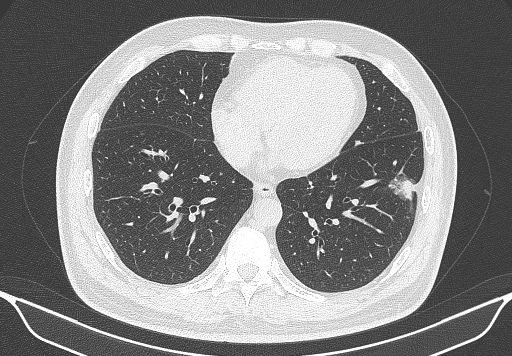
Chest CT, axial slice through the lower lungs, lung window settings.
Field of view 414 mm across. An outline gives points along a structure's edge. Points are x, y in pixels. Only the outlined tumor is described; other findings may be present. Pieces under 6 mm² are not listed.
On this image: This slice shows a nodule within the lower left lung, with aerated lung around it, about 24 by 21 mm. Its outline runs through 400,174 403,174 411,179 414,182 416,187 413,197 408,201 406,200 403,201 399,198 394,197 392,194 393,191 388,184 392,177 396,178.
Summary: Suspicious for primary lung cancer.